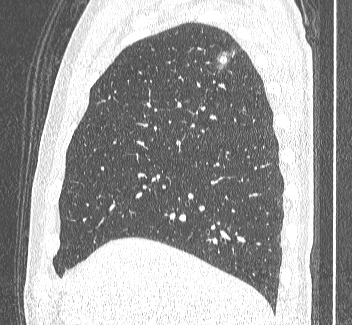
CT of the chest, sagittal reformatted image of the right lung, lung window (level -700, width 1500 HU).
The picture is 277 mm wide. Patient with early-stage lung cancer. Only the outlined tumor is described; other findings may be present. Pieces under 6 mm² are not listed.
FINDINGS: Nodule within the upper right lung, with aerated lung around it, toward the back, about 22 by 14 mm in this plane.
Summary: In keeping with the known early-stage lung cancer.